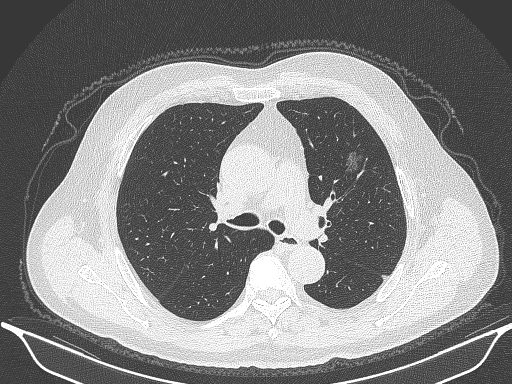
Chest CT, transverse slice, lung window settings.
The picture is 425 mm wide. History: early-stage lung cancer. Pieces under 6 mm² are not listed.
Nodule within the left lung, with aerated lung around it, anteriorly, about 18 x 16 mm in this plane. This is the known early-stage lung cancer.